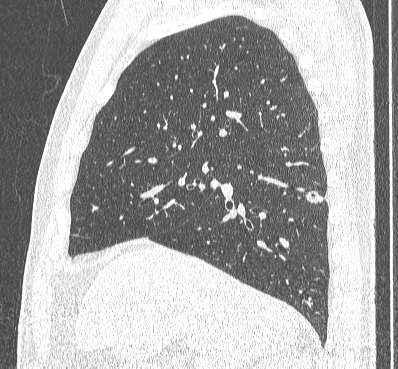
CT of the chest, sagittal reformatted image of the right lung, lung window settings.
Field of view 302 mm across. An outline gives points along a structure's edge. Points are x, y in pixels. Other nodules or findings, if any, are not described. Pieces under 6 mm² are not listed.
This plane shows a nodule within the right lung, toward the back, about 17 x 12 mm. Its outline runs through (314, 188) (318, 193) (320, 193) (324, 197) (324, 200) (321, 206) (314, 206) (313, 203) (309, 202) (306, 198) (306, 191) (313, 190). Suspicious for primary lung cancer.